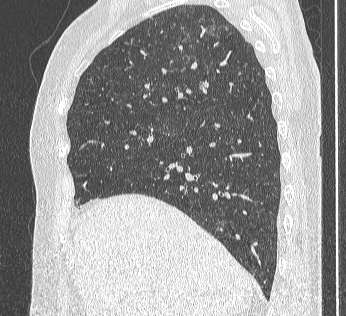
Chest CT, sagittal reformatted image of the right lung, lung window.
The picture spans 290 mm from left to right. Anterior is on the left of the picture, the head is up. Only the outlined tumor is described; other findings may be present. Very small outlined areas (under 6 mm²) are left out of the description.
Description: This plane shows a nodule in the upper right lung, surrounded by aerated lung, toward the back, about 1.6 x 1.2 cm. Only the margin of the tumor lies in this plane.